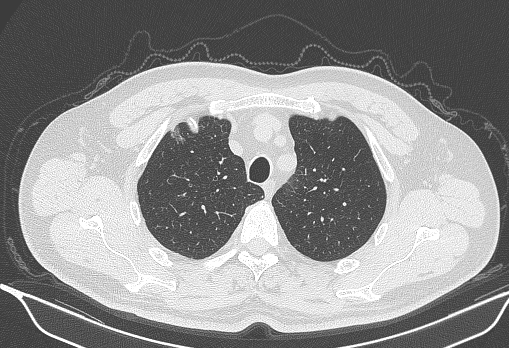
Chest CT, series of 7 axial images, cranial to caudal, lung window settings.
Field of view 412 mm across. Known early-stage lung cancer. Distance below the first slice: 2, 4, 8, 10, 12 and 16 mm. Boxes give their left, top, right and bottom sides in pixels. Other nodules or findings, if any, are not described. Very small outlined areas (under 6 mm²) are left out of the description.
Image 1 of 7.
Nodule in the upper right lung, surrounded by aerated lung, toward the front, about 15 x 10 mm in this plane. Its bounding box is left=171, top=129, right=186, bottom=143.
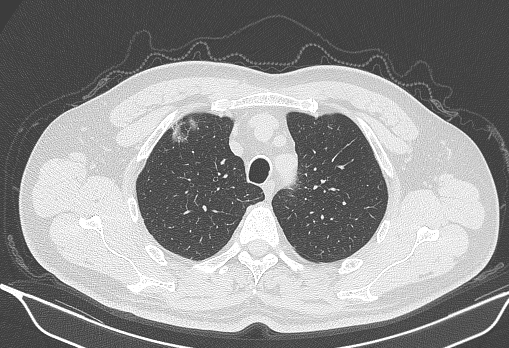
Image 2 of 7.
The nodule measures about 15 x 12 mm here.
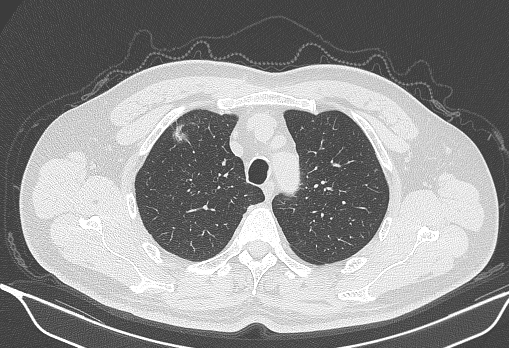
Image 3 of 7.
At this level it is about 17 x 15 mm.
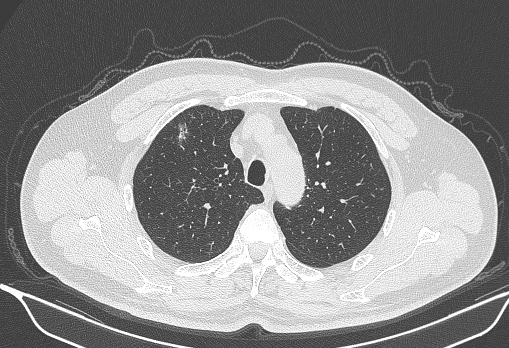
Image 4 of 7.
At this level it is about 18 x 10 mm.
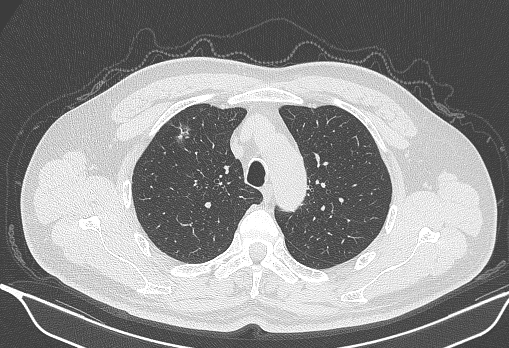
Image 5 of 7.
The nodule measures about 19 by 11 mm here.
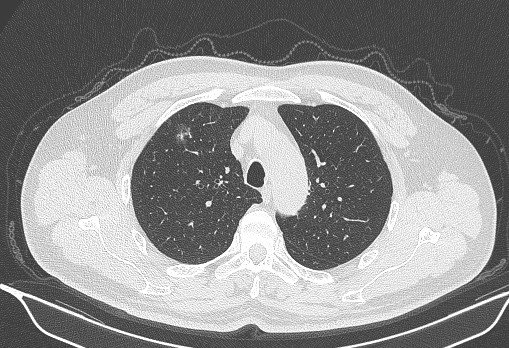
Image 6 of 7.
The nodule measures about 16 x 13 mm here.
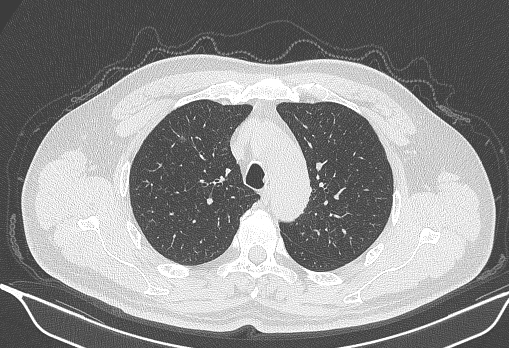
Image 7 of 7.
At this level it is about 9 by 7 mm. The tumor is larger on the slices above. Position: left=177, top=132, right=185, bottom=141.
IMPRESSION: The nodule measures 17 x 15 mm at its widest and spans 18 mm craniocaudally. In keeping with the known early-stage lung cancer.